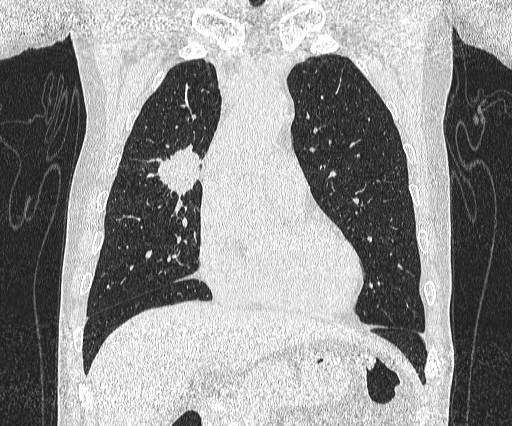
CT of the lungs, coronal reformatted image, lung window.
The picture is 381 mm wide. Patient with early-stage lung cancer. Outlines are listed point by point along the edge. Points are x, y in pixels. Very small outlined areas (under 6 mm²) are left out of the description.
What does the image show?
Solid mass in the mid right lung, about 3.7 x 3.2 cm in this plane. In keeping with the known early-stage lung cancer.
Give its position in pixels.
Its edge follows 179,148 194,148 199,157 200,176 197,180 194,181 192,190 188,191 185,194 177,194 173,191 172,188 164,187 163,181 159,178 159,169 161,166 162,160 167,156 175,155.